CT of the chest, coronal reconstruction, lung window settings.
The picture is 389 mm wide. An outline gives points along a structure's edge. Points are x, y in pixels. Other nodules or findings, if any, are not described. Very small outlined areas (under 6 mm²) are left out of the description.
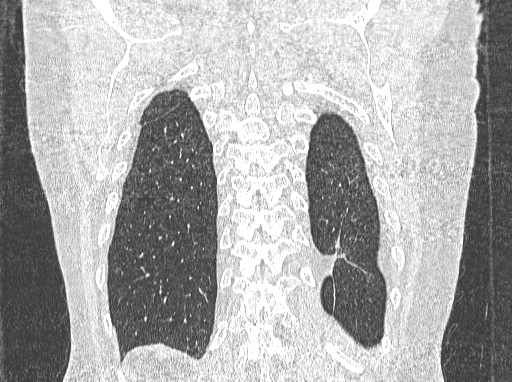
FINDINGS: There is a nodule in the lower left lung, surrounded by aerated lung, measuring about 1.7 x 1.3 cm on this plane. Its edge follows (336, 240) (342, 241) (341, 252) (347, 253) (348, 254) (347, 258) (334, 258) (333, 257) (333, 254) (338, 252) (338, 250) (335, 248).
Summary: Primary lung cancer should be considered.